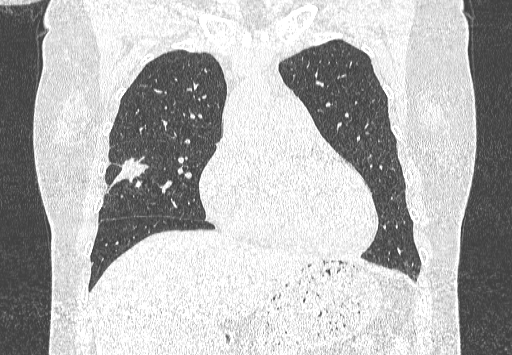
CT of the chest, coronal reformat, lung window settings.
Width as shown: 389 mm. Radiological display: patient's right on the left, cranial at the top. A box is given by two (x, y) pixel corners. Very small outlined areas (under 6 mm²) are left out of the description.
{"findings": "There is a solid nodule within the mid right lung, with aerated lung around it, measuring about 24 by 18 mm on this plane.", "position": "It lies within (119, 157)-(145, 183).", "impression": "Suspicious for primary lung cancer."}